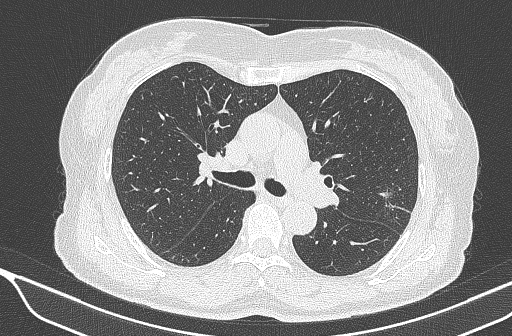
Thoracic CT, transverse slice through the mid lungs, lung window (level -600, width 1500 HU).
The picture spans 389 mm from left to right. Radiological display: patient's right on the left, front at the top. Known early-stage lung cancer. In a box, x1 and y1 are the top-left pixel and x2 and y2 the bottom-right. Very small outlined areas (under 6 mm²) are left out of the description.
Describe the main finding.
A nodule is seen within the mid left lung, with aerated lung around it; it measures about 8 by 7 mm here. This slice lies near the lower end of the tumor.
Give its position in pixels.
It lies within x1=385 y1=188 x2=393 y2=197.